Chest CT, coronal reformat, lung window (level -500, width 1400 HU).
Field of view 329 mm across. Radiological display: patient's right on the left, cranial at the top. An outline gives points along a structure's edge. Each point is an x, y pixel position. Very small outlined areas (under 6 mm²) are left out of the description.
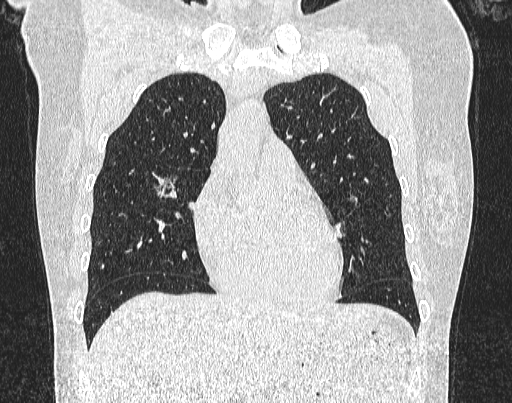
Nodule within the mid right lung, about 1.2 x 1.0 cm in this plane. Its edge follows 171,173 178,177 178,181 176,182 176,187 174,189 168,190 163,187 163,184 165,177 169,177. Primary lung cancer should be considered.